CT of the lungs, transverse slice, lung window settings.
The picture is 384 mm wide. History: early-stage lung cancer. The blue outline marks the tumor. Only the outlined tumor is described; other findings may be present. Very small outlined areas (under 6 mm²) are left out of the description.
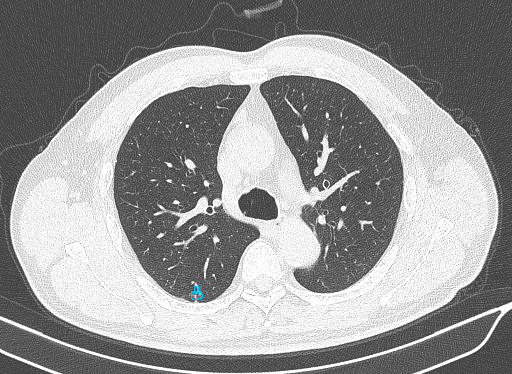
Two separate areas of tumor are outlined on this slice. The tumor lies in the right lung, surrounded by aerated lung, posteriorly. Part 1 measures about 8 x 6 mm. Part 2 measures about 4 x 3 mm. This is the known early-stage lung cancer.